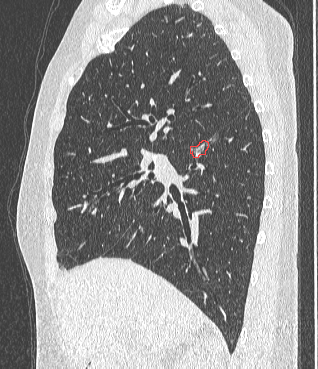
Thoracic CT, sagittal reconstruction through the right lung, lung window.
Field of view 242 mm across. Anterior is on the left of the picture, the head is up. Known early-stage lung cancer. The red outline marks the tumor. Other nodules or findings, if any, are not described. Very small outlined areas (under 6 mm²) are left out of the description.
- Findings: There is a nodule in the mid right lung, surrounded by aerated lung, measuring about 15 by 11 mm on this plane.
- Impression: In keeping with the known early-stage lung cancer.